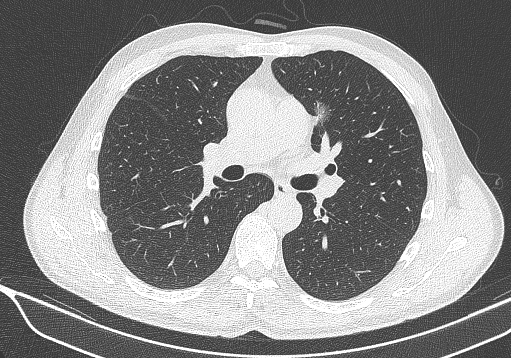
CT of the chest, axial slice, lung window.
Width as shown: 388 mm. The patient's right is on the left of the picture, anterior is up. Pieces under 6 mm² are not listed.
{"findings": "Nodule in the mid left lung, surrounded by aerated lung, toward the front, about 18 x 13 mm in this plane.", "impression": "Primary lung cancer should be considered."}